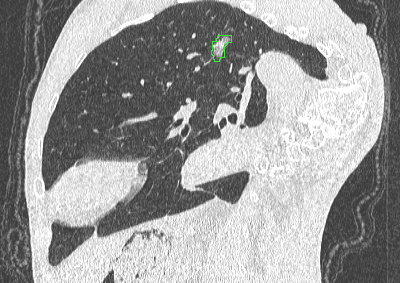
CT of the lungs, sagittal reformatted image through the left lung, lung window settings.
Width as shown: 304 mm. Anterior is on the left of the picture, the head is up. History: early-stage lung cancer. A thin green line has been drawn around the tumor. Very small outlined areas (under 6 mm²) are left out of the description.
FINDINGS: Nodule in the upper left lung, surrounded by aerated lung, about 22 by 13 mm in this plane.
Conclusion: This is the known early-stage lung cancer.